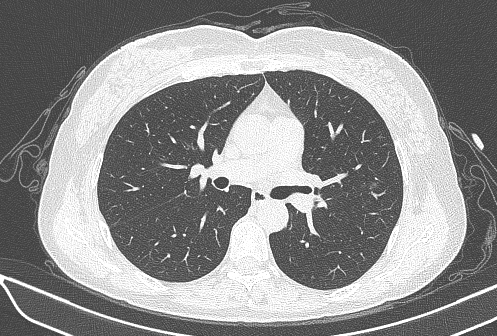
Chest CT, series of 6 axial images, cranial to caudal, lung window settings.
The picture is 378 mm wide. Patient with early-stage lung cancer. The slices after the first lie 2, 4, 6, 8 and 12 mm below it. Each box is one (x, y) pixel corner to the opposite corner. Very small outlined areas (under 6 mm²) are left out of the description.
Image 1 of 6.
There is a nodule in the mid left lung, surrounded by aerated lung, measuring about 14 by 6 mm on this slice. The tumor is larger on the slices below. Position: (361, 182) to (378, 189).
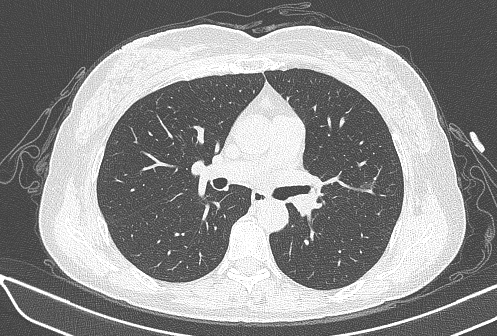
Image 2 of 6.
It measures about 17 by 9 mm on this slice.
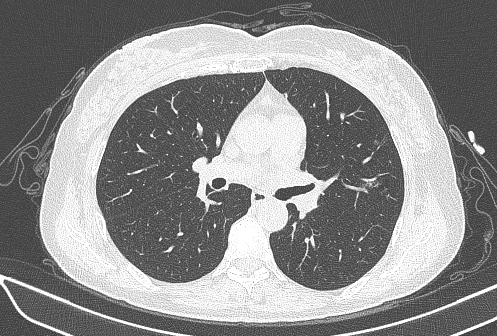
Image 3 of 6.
It measures about 17 by 12 mm on this slice.
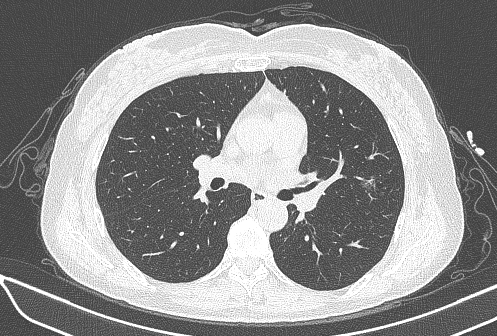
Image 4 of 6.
At this level it is about 1.5 x 1.4 cm.
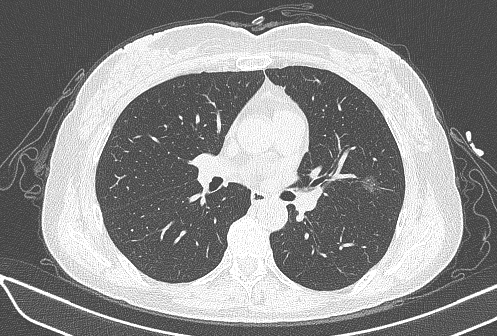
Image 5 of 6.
At this level it is about 16 x 15 mm.
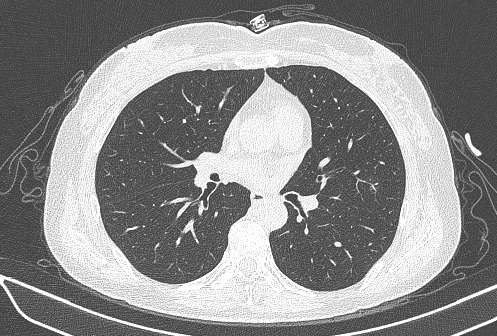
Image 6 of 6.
The ground-glass nodule measures about 14 by 9 mm here. Location on the image: (367, 176) to (379, 192).
Summary: Pure ground-glass nodule measuring 1.6 x 1.5 cm on its widest slice and 15 mm from top to bottom, volume about 1.6 mL. In keeping with the known early-stage lung cancer.